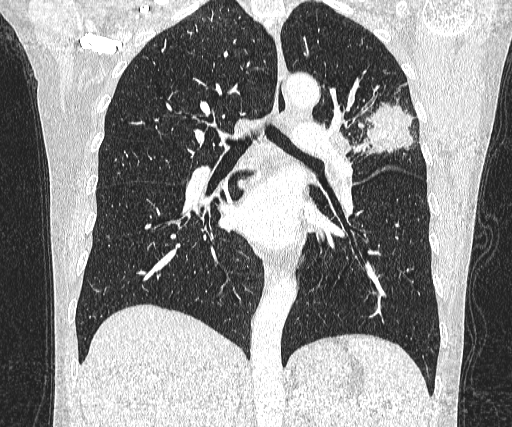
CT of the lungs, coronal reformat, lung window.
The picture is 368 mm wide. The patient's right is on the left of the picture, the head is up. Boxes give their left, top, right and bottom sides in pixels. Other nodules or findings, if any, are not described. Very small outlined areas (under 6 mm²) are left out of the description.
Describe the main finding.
The outlined tumor is cut in two separate parts on this plane. The tumor lies in the left lung, surrounded by aerated lung. Part 1 measures about 46 x 39 mm. Part 2 measures about 4 x 4 mm. Suspicious for primary lung cancer.
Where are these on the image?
Part 1. Position: left=365, top=100, right=413, bottom=156. Part 2. Location on the image: left=401, top=92, right=404, bottom=95.